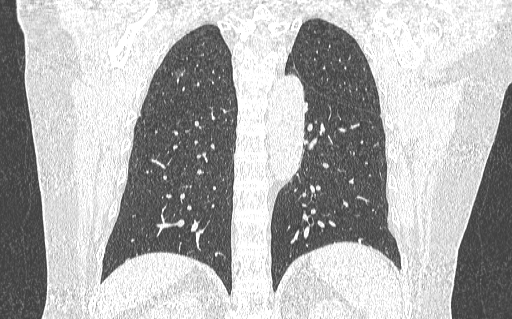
CT of the chest, coronal reformatted image, lung window.
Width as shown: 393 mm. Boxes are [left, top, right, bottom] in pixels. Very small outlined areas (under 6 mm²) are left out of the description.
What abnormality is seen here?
A nodule is seen within the upper right lung, with aerated lung around it; it measures about 1.2 x 1.0 cm here. Suspicious for primary lung cancer.
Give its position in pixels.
It lies within [172, 68, 185, 80].